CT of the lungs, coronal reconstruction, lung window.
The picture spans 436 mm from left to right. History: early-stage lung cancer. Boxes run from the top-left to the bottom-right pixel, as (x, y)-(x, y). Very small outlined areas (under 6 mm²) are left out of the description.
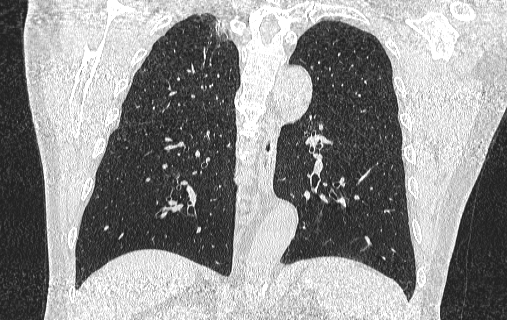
FINDINGS: There is a nodule within the upper right lung, measuring about 27 by 18 mm on this plane. Its bounding box is (208, 23)-(232, 49).
Summary: In keeping with the known early-stage lung cancer.